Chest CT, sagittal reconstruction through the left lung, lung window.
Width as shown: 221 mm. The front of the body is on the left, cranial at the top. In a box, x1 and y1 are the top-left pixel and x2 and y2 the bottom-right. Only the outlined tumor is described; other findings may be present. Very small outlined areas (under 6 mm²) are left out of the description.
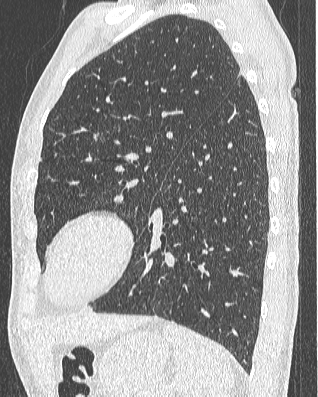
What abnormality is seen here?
This plane shows a nodule in the mid left lung, surrounded by aerated lung, anteriorly, about 8 x 6 mm. Concerning for primary lung cancer.
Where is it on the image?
Its bounding box is x1=93 y1=131 x2=102 y2=140.